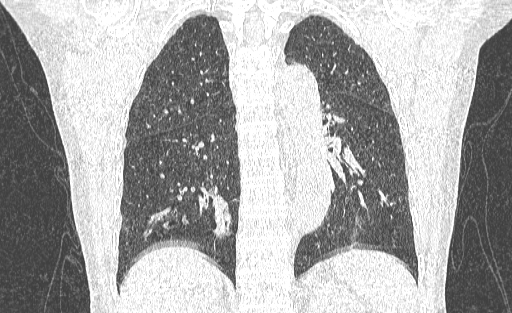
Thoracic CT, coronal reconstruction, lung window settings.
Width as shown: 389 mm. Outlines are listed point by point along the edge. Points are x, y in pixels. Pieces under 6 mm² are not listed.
FINDINGS: There is a solid nodule in the lower right lung, measuring about 3.8 x 1.6 cm on this plane. Its outline runs through 213,187 217,187 219,194 226,200 230,213 227,232 222,235 215,229 216,222 218,228 221,227 221,222 216,219 218,215 215,205 206,196 206,191 211,191.
Conclusion: Suspicious for primary lung cancer.